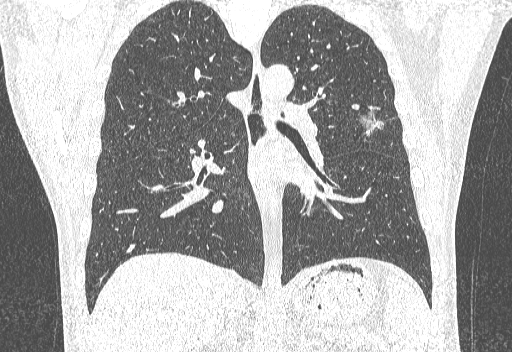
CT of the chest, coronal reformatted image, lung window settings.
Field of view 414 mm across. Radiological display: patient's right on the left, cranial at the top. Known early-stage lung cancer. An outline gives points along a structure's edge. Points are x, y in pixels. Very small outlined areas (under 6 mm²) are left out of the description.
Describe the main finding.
This plane shows a nodule in the mid left lung, surrounded by aerated lung, about 21 x 20 mm. In keeping with the known early-stage lung cancer.
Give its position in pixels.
Outline: (368, 111) (373, 111) (376, 116) (383, 116) (384, 117) (383, 129) (377, 130) (375, 134) (367, 134) (366, 127) (362, 126) (360, 123) (362, 116) (366, 115).